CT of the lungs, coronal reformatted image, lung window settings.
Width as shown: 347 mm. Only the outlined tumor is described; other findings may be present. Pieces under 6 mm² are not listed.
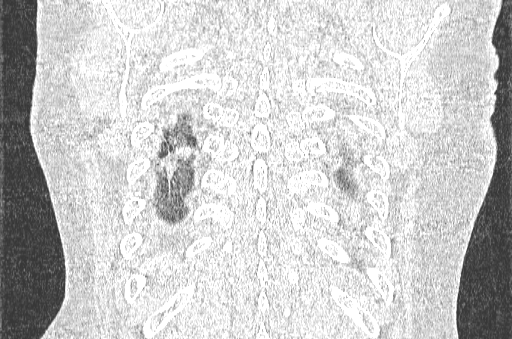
Findings: Lesion within the right lung, about 26 by 17 mm in this plane. This plane passes near the tumor's edge.